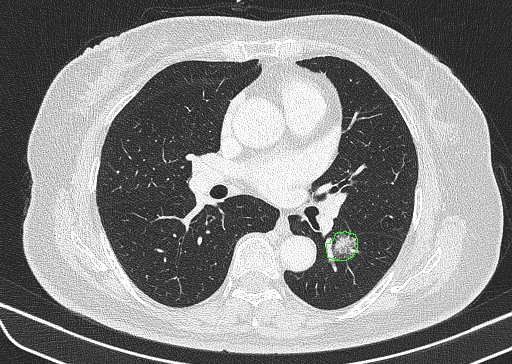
Thoracic CT, axial slice at the level of the middle lung zones, lung window settings.
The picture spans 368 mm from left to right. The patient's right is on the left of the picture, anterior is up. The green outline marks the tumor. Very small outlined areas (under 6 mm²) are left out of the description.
On this image: There is a nodule in the mid left lung, surrounded by aerated lung, toward the back, measuring about 25 by 20 mm on this slice.
Conclusion: Concerning for primary lung cancer.